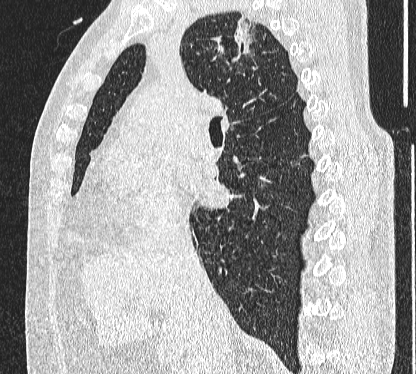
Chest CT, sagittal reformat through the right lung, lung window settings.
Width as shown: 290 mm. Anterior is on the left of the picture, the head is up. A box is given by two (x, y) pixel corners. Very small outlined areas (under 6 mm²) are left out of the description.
- Findings: This plane shows a solid mass within the upper right lung, about 34 x 18 mm.
- Position: (233, 17)-(256, 64).
- Impression: Primary lung cancer should be considered.